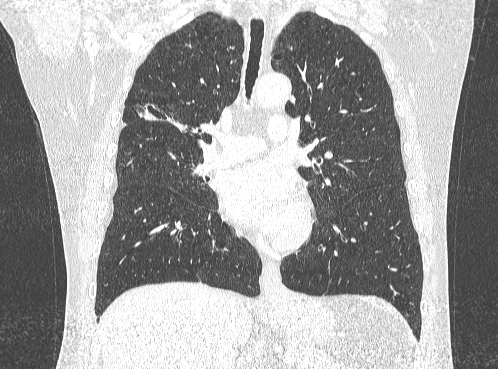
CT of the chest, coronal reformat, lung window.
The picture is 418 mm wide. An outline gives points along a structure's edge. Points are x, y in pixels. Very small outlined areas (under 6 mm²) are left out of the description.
- Findings: This plane shows a mass within the right lung, with aerated lung around it, about 5.5 x 2.6 cm.
- Position: Its outline runs through 150,93 159,100 165,98 167,106 176,105 180,110 180,117 189,118 189,132 182,134 175,129 174,124 165,120 164,122 160,119 147,120 136,116 132,101 139,99 143,94.
- Impression: Concerning for primary lung cancer.